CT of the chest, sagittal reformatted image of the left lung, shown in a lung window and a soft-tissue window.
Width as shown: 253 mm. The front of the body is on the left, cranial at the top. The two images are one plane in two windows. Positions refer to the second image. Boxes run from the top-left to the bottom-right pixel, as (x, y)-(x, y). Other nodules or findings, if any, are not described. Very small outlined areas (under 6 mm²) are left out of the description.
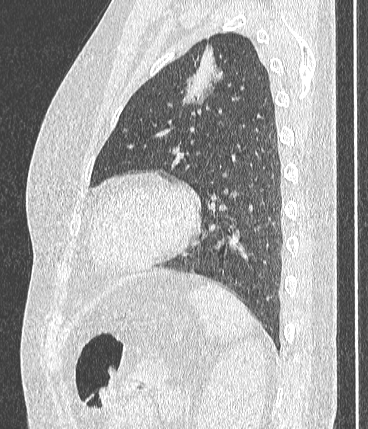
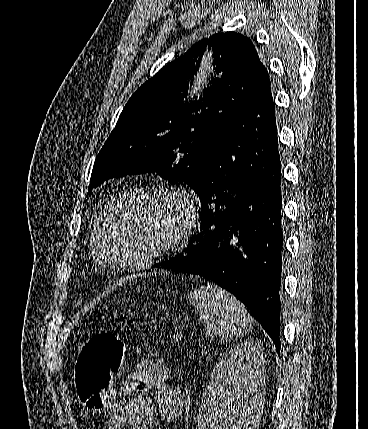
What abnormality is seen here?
Mass within the upper left lung, with aerated lung around it, about 4.4 x 2.3 cm in this plane. Concerning for primary lung cancer.
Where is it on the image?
It lies within (182, 47)-(223, 105).